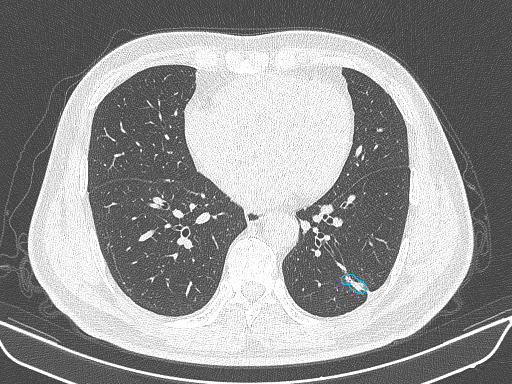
CT of the chest, transverse slice, lung window (level -650, width 1500 HU).
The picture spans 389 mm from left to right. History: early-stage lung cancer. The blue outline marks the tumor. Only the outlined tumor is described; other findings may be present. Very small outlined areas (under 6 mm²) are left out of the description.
On this image: A nodule is seen within the left lung, with aerated lung around it, toward the back; it measures about 20 by 10 mm here.
Impression: In keeping with the known early-stage lung cancer.